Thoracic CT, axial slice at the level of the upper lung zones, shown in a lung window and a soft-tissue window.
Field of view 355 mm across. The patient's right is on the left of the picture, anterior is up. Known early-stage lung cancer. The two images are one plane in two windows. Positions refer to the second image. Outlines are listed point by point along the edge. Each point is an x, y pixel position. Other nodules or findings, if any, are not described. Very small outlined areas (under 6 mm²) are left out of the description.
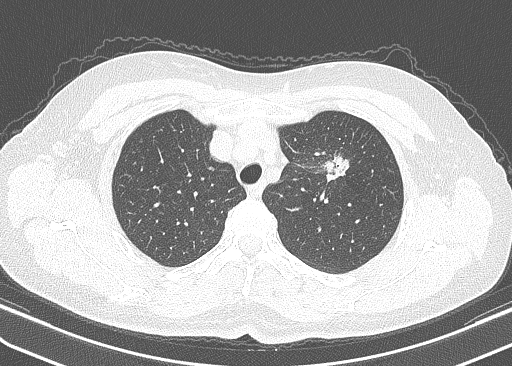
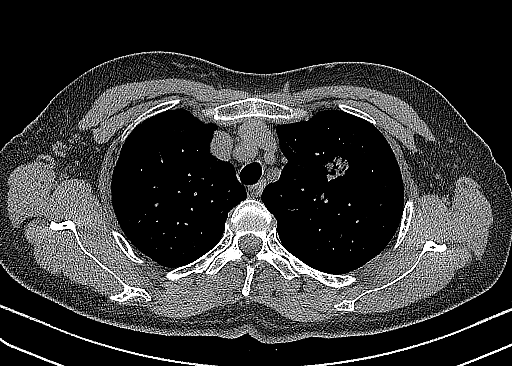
FINDINGS: A solid nodule is seen in the upper left lung, surrounded by aerated lung; it measures about 21 x 18 mm here. Its edge follows (339, 156) (347, 159) (350, 163) (350, 166) (344, 170) (346, 172) (346, 175) (341, 177) (338, 176) (329, 181) (326, 178) (328, 170) (324, 168) (324, 162) (327, 160) (332, 160) (335, 157).
Impression: This is the known early-stage lung cancer.